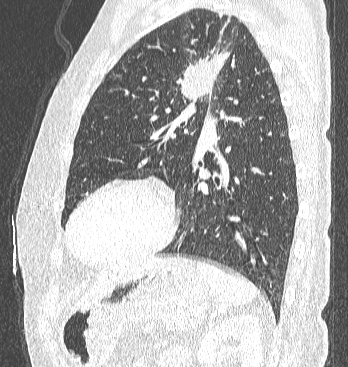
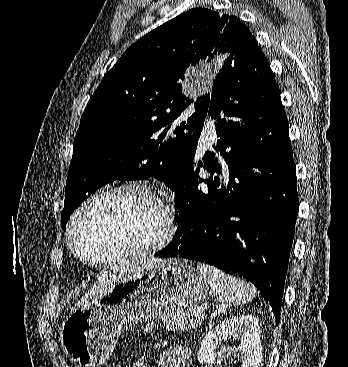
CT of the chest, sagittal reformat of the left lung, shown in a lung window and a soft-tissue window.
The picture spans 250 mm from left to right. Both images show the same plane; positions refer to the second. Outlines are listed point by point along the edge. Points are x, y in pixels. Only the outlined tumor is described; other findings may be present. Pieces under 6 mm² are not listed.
On this image: A solid mass is seen in the upper left lung, surrounded by aerated lung; it measures about 46 x 26 mm here. It has a median attenuation of about 25 HU. Its outline runs through 203,51 206,51 207,53 210,51 220,51 221,53 222,51 225,51 228,54 228,57 222,61 223,67 216,75 211,91 197,102 192,103 188,96 181,95 182,75 188,65 197,60.
Impression: Suspicious for primary lung cancer.